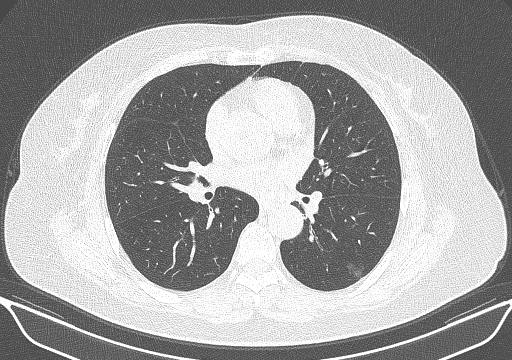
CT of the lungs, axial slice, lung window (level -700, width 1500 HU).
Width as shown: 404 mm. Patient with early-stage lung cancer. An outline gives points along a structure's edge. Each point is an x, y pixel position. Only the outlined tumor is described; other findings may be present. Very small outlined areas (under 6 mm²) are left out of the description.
{"findings": "Pure ground-glass nodule in the mid left lung, surrounded by aerated lung, toward the back, about 16 x 12 mm in this plane.", "position": "Its outline runs through (347, 262) (351, 262) (353, 265) (357, 266) (359, 269) (360, 267) (362, 267) (361, 269) (362, 272) (357, 278) (354, 277) (347, 271) (348, 268) (346, 264).", "impression": "This is the known early-stage lung cancer."}